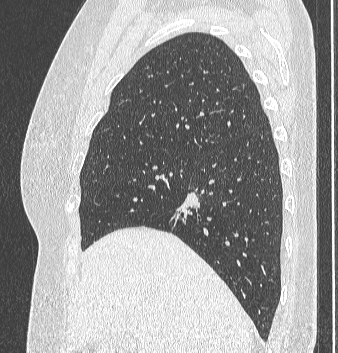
Chest CT, sagittal reformatted image of the right lung, lung window settings.
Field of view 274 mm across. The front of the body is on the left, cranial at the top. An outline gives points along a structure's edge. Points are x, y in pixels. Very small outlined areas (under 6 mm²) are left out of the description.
- Findings: Nodule in the right lung, surrounded by aerated lung, about 26 by 18 mm in this plane.
- Position: Its edge follows (188, 190) (193, 190) (196, 195) (199, 197) (199, 199) (201, 201) (201, 209) (196, 211) (190, 210) (188, 216) (177, 216) (176, 215) (177, 209) (181, 204) (181, 202) (186, 198).
- Impression: Primary lung cancer should be considered.